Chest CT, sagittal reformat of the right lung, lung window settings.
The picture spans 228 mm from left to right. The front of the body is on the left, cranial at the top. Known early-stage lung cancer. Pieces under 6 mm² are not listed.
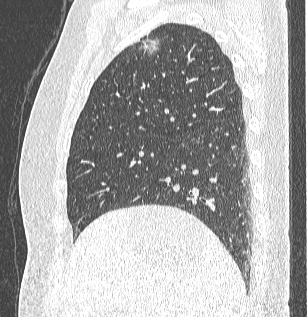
A lesion is seen within the upper right lung, with aerated lung around it; it measures about 1.8 x 1.5 cm here. This is the known early-stage lung cancer.